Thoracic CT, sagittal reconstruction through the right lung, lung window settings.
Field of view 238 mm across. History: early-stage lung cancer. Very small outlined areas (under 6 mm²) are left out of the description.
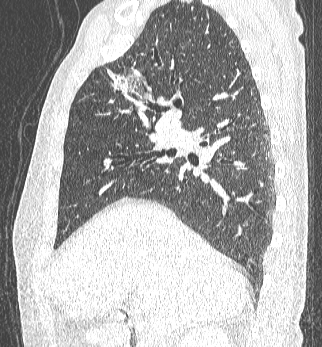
- Findings: This plane shows a mass within the right lung, toward the front, about 32 by 29 mm.
- Impression: This is the known early-stage lung cancer.